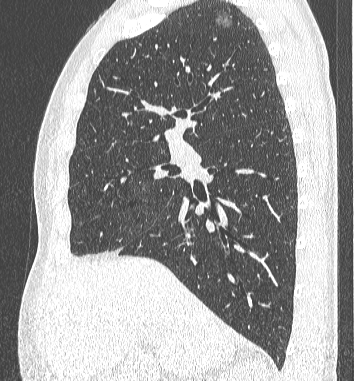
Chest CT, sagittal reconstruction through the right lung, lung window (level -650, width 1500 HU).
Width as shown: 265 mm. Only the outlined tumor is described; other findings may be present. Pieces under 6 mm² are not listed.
This plane shows a nodule within the upper right lung, with aerated lung around it, about 1.7 x 1.4 cm. Concerning for primary lung cancer.